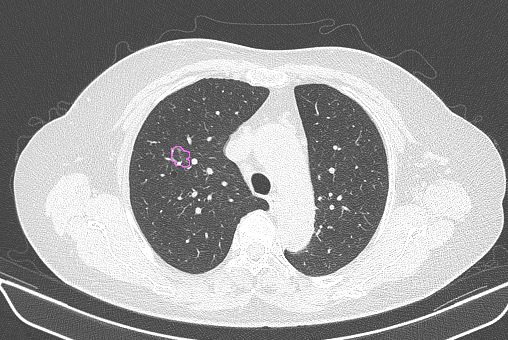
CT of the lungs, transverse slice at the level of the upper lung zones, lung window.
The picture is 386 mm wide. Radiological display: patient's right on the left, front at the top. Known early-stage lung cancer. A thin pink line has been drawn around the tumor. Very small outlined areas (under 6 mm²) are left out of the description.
Nodule within the upper right lung, with aerated lung around it, about 17 x 13 mm in this plane. In keeping with the known early-stage lung cancer.